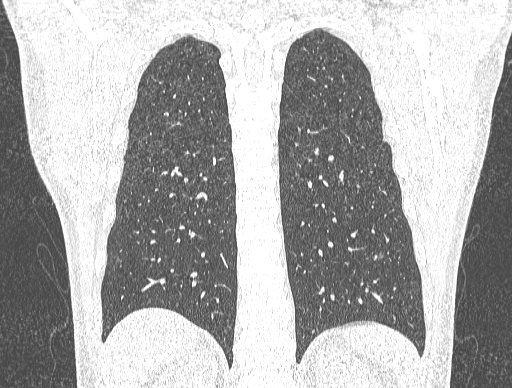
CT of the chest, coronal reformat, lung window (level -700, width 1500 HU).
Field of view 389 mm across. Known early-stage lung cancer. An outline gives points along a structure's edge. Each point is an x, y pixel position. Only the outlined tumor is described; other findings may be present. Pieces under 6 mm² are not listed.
On this image: Nodule within the lower left lung, with aerated lung around it, about 13 x 10 mm in this plane. Its edge follows (380, 250) (385, 250) (386, 257) (382, 262) (376, 262) (374, 261) (373, 254) (378, 253).
IMPRESSION: This is the known early-stage lung cancer.